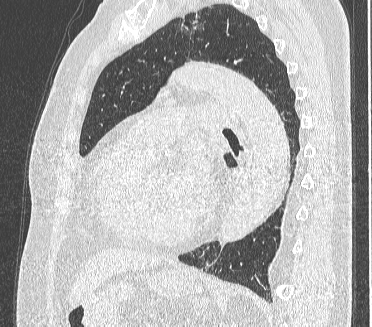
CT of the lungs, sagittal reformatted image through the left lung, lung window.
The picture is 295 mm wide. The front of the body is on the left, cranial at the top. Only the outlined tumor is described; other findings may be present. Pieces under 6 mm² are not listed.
This plane shows a lesion in the upper left lung, surrounded by aerated lung, toward the front, about 2.7 x 1.8 cm. Primary lung cancer should be considered.